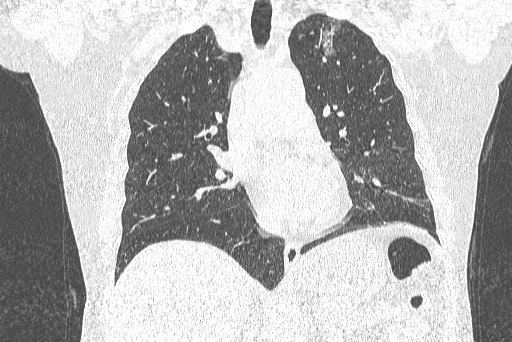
CT of the chest, coronal reconstruction, lung window (level -700, width 1500 HU).
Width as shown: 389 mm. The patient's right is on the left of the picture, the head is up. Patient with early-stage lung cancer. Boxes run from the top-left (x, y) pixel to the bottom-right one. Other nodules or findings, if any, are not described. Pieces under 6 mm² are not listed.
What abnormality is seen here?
A nodule is seen in the upper left lung, surrounded by aerated lung; it measures about 32 x 17 mm here. This is the known early-stage lung cancer.
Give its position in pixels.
It lies within (320, 18) to (342, 57).